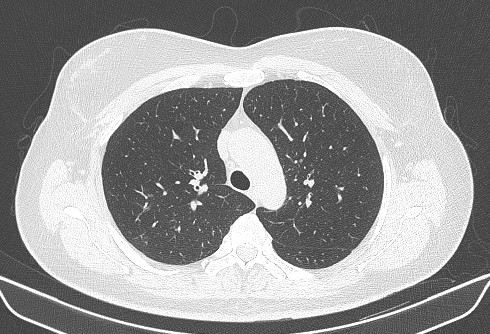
CT of the lungs, 7 axial slices from top to bottom, lung window settings.
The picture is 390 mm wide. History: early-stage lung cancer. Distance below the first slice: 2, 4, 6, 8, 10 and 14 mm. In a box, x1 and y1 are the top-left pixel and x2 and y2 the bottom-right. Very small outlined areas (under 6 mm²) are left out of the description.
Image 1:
Nodule in the upper right lung, surrounded by aerated lung, toward the back, about 1.3 x 1.0 cm in this plane. Location on the image: x1=138 y1=234 x2=149 y2=249.
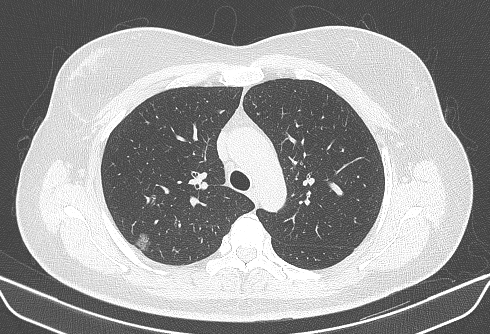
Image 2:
There is a nodule in the upper right lung, posteriorly, measuring about 14 x 12 mm on this slice. Its bounding box is x1=136 y1=233 x2=151 y2=250.
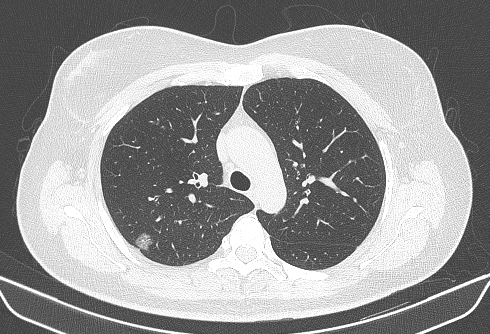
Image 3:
A nodule is seen in the upper right lung, surrounded by aerated lung, toward the back; it measures about 15 x 14 mm here. Position: x1=135 y1=233 x2=153 y2=249.
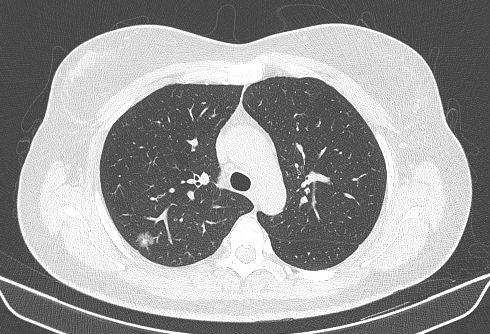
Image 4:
A nodule is seen in the right lung, surrounded by aerated lung, toward the back; it measures about 15 x 14 mm here. Position: x1=136 y1=232 x2=154 y2=248.
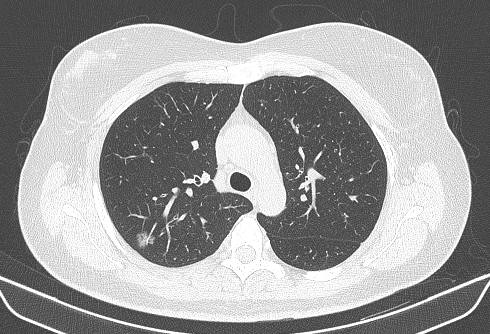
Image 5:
The nodule measures about 16 by 13 mm here. It lies within x1=136 y1=232 x2=154 y2=247.
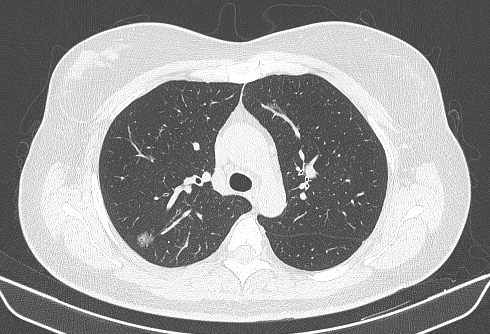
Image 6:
At this level it is about 1.4 x 1.2 cm. It lies within x1=136 y1=232 x2=153 y2=247.
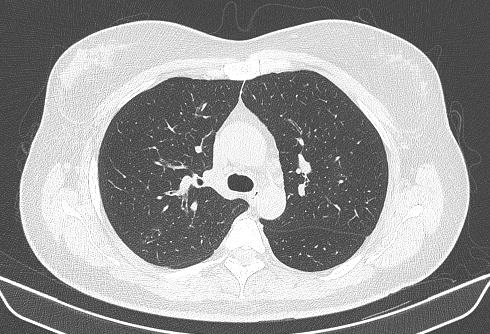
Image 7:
It measures about 7 by 5 mm on this slice. This slice lies near the lower end of the tumor. It lies within x1=142 y1=236 x2=150 y2=242.
Impression: Nodule measuring 1.5 x 1.4 cm on its widest slice and 16 mm from top to bottom, volume about 1.6 mL. This is the known early-stage lung cancer.